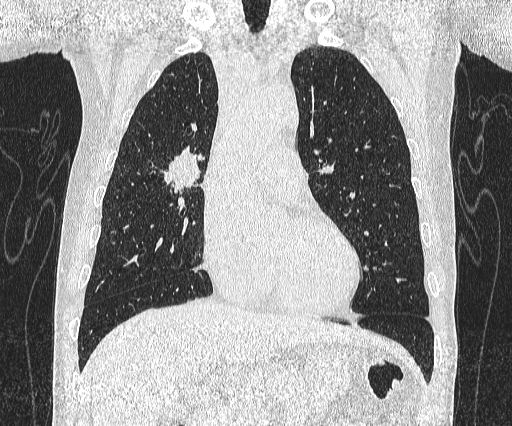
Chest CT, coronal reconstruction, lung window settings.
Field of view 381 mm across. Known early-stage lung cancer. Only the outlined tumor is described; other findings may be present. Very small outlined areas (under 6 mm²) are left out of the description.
Description: There is a solid mass within the mid right lung, with aerated lung around it, measuring about 3.1 x 2.7 cm on this plane.
IMPRESSION: This is the known early-stage lung cancer.